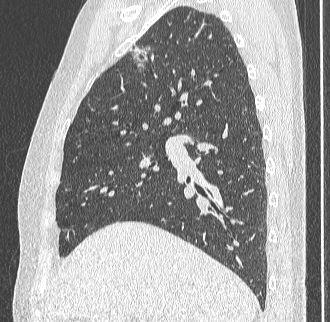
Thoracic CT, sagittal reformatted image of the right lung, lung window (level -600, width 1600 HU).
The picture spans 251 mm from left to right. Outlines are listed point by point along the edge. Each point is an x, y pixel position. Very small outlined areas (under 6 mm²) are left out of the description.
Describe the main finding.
Nodule in the upper right lung, surrounded by aerated lung, anteriorly, about 2.0 x 1.7 cm in this plane. Primary lung cancer should be considered.
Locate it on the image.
Its outline runs through 147,47 149,47 150,49 149,54 152,55 153,60 147,63 145,70 143,70 141,67 133,66 133,61 130,54 136,50 143,51 145,53.